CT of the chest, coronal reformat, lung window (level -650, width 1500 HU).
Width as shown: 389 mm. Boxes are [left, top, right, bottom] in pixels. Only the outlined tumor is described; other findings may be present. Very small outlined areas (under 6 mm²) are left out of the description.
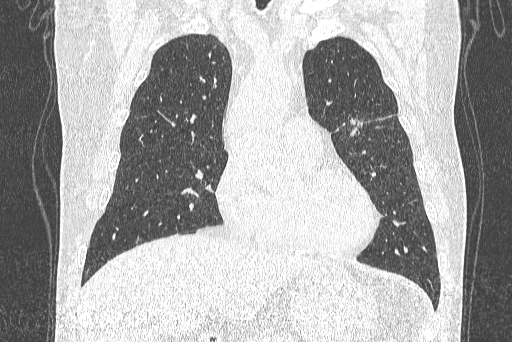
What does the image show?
The outlined tumor is cut in two separate parts on this plane. The tumor lies within the mid left lung, with aerated lung around it. Part 1 measures about 13 by 8 mm. Part 2 measures about 6 by 4 mm. This plane passes near the tumor's edge.
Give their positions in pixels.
Part 1. Location on the image: [351, 117, 366, 127]. Part 2. Position: [353, 130, 357, 136].